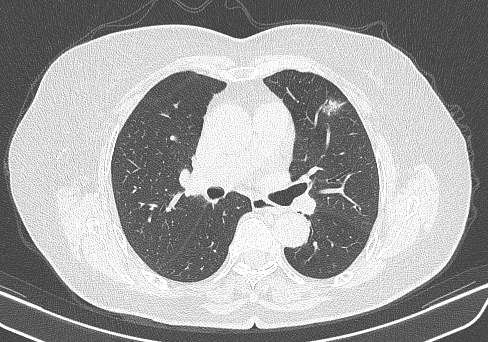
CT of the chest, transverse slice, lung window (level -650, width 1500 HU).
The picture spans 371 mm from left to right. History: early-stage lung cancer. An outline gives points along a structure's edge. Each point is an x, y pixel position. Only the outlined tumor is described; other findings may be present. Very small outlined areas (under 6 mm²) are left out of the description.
{"findings": "This slice shows a nodule in the mid left lung, surrounded by aerated lung, toward the front, about 20 x 19 mm.", "position": "Its edge follows 333,96 339,97 341,101 344,103 343,107 344,113 342,115 338,114 336,116 322,115 319,109 320,103 325,99 331,98.", "impression": "This is the known early-stage lung cancer."}